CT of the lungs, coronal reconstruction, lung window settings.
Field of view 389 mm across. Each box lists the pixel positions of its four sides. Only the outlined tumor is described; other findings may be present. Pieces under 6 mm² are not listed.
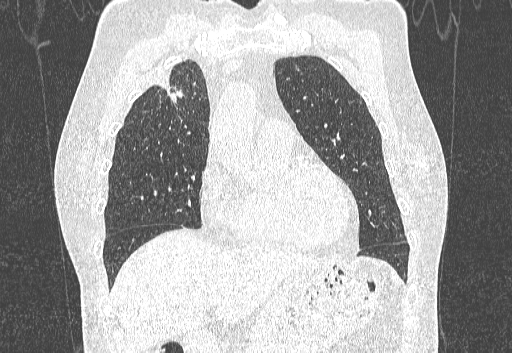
- Findings: This plane shows a nodule within the right lung, with aerated lung around it, about 13 x 8 mm. This plane passes near the tumor's edge.
- Position: It lies within left=171, top=87, right=180, bottom=103.